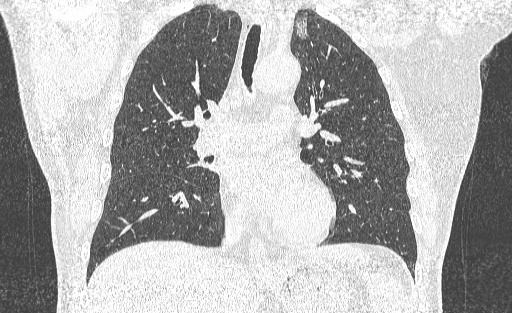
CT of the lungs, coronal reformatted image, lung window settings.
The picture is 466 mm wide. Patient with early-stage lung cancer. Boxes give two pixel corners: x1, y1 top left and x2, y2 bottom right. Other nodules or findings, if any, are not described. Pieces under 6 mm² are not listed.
FINDINGS: The outlined tumor is cut in two separate parts on this plane. The tumor lies in the upper left lung. Part 1 measures about 26 by 20 mm. Part 2 measures about 4 by 3 mm. Part 1. Position: x1=293 y1=10 x2=310 y2=37. Part 2. Position: x1=292 y1=26 x2=293 y2=29.
Conclusion: This is the known early-stage lung cancer.